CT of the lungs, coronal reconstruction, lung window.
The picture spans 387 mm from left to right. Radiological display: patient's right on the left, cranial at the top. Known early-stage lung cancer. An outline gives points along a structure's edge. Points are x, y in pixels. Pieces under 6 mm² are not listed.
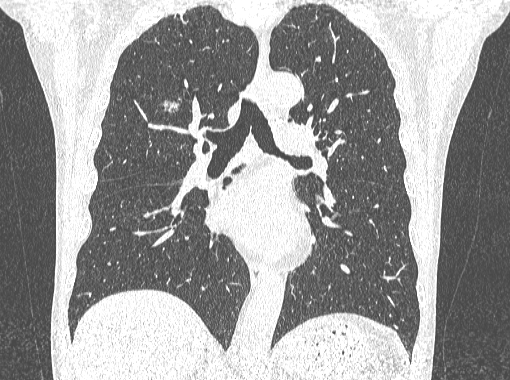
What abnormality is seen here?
A nodule is seen in the upper right lung, surrounded by aerated lung; it measures about 17 by 16 mm here. This is the known early-stage lung cancer.
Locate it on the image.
Outline: (164, 97) (169, 97) (170, 99) (177, 99) (178, 97) (182, 101) (181, 106) (178, 108) (175, 114) (167, 114) (165, 109) (162, 107) (162, 101).